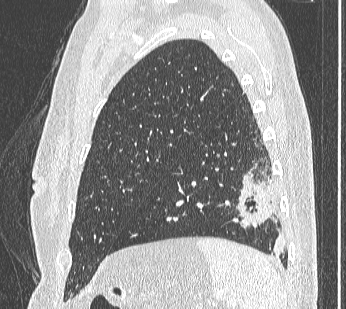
CT of the lungs, sagittal reformat through the left lung, lung window.
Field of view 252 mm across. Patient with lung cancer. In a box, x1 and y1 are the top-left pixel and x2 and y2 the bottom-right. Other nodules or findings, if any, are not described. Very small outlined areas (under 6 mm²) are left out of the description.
This plane shows a mass in the lower left lung, toward the back, about 39 by 37 mm. Its bounding box is x1=233 y1=177 x2=280 y2=227. This is the known lung cancer.